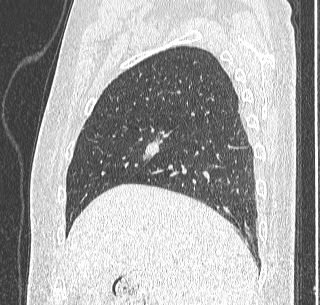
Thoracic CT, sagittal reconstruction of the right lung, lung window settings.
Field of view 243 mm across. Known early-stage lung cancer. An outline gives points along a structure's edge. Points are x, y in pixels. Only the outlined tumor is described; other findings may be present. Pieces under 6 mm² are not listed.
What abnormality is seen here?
Nodule within the right lung, with aerated lung around it, about 2.2 x 1.2 cm in this plane. This is the known early-stage lung cancer.
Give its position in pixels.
Its outline runs through 155,137 157,137 158,140 162,140 162,145 152,154 152,156 150,154 143,160 140,157 140,155 143,153 143,150 146,148 148,142 150,142 152,138.